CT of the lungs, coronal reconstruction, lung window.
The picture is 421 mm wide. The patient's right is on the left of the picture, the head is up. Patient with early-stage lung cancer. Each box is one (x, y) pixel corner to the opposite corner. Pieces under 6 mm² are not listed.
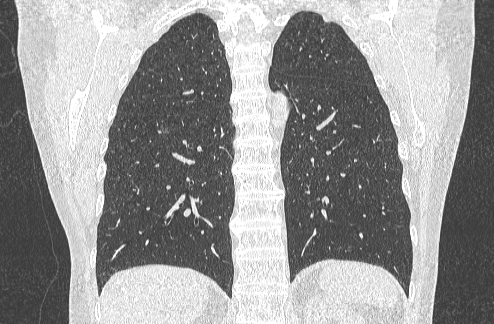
{"findings": "This plane shows a ground-glass nodule in the mid right lung, surrounded by aerated lung, about 12 by 9 mm.", "position": "Its bounding box is (162, 122) to (169, 133).", "impression": "This is the known early-stage lung cancer."}